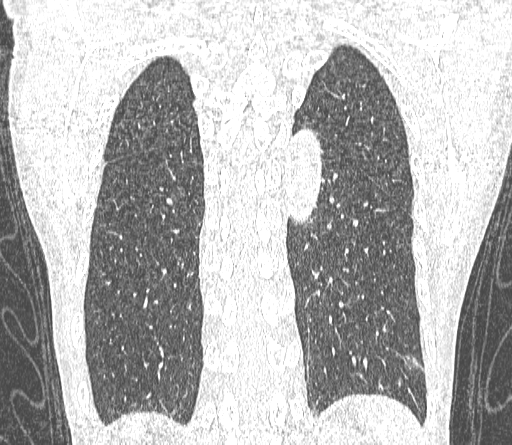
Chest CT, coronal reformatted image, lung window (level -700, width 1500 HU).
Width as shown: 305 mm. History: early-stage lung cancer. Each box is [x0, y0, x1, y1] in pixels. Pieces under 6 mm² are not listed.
- Findings: There is a nodule in the lower left lung, surrounded by aerated lung, measuring about 11 by 10 mm on this plane.
- Position: [403, 353, 417, 368].
- Impression: In keeping with the known early-stage lung cancer.